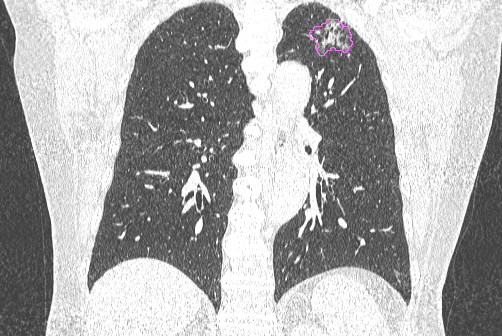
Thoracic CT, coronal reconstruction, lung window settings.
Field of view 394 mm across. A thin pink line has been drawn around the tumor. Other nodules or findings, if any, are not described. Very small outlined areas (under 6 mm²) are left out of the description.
Description: A mass is seen in the upper left lung, surrounded by aerated lung; it measures about 34 by 30 mm here.
Summary: Suspicious for primary lung cancer.